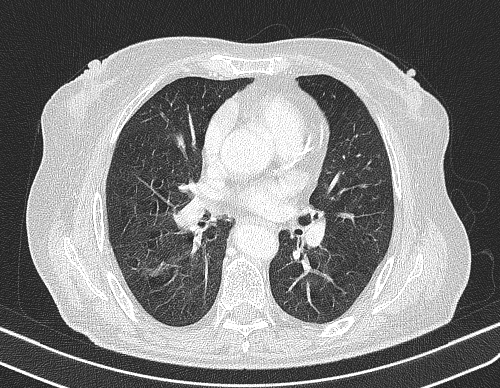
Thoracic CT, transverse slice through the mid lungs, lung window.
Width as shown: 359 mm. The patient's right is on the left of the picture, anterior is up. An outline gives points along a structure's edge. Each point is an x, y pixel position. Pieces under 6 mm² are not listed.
{"findings": "This slice shows a nodule within the mid right lung, with aerated lung around it, toward the back, about 15 x 11 mm.", "position": "156,261 167,264 169,266 167,269 165,269 162,266 160,267 163,271 161,275 158,273 159,270 158,269 156,270 156,274 153,274 152,271 150,273 151,268 154,266 154,263.", "impression": "Primary lung cancer should be considered."}